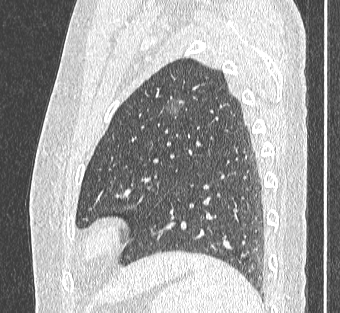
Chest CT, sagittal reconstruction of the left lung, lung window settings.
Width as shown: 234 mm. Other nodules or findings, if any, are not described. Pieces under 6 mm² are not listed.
{"findings": "This plane shows a nodule within the mid left lung, with aerated lung around it, about 15 by 14 mm.", "impression": "Suspicious for primary lung cancer."}